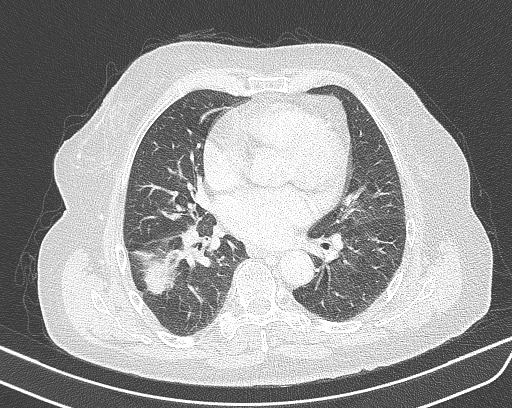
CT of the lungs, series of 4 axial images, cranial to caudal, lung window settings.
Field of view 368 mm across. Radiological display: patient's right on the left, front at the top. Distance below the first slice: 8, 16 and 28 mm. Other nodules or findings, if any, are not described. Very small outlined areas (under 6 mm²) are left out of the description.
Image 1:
This slice shows a solid mass in the mid right lung, surrounded by aerated lung, posteriorly, about 33 by 28 mm.
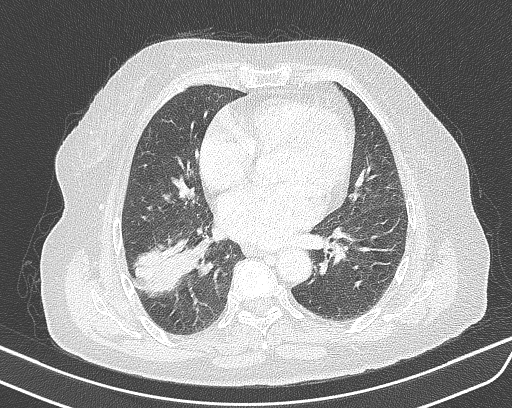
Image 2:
Solid mass in the mid right lung, posteriorly, about 38 x 35 mm in this plane.
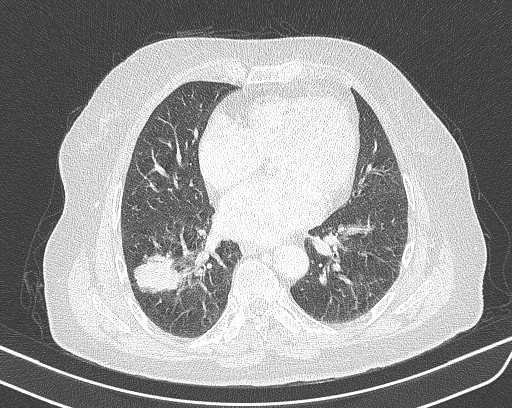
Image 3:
Solid mass in the right lung, surrounded by aerated lung, toward the back, about 35 x 32 mm in this plane.
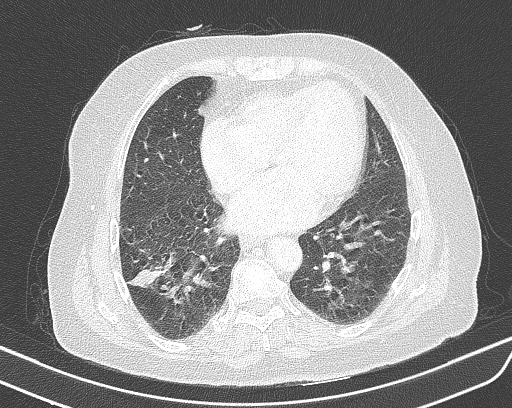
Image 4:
There is a lesion in the lower right lung, surrounded by aerated lung, toward the back, measuring about 2.1 x 1.6 cm on this slice. The tumor is larger on the slices above.
Conclusion: The solid mass measures 38 by 35 mm at its widest and spans 39 mm craniocaudally. Suspicious for primary lung cancer.